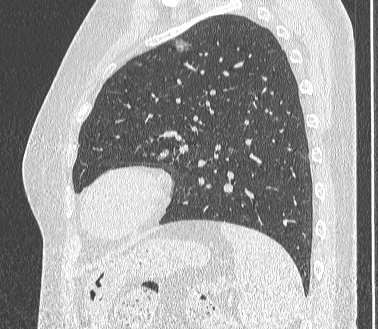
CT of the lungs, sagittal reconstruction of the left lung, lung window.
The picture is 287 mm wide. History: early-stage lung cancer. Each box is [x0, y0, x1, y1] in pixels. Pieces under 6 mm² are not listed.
Nodule in the upper left lung, about 1.4 x 1.4 cm in this plane. Location on the image: [175, 37, 191, 53]. In keeping with the known early-stage lung cancer.